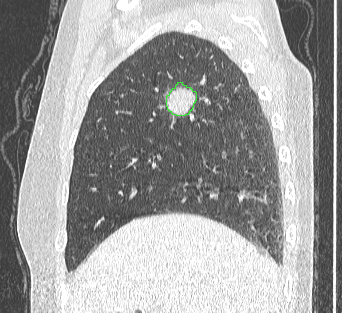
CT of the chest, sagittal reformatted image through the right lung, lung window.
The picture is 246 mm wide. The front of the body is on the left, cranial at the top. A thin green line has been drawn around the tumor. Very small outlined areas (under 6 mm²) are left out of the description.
Findings: A solid nodule is seen within the right lung, with aerated lung around it; it measures about 23 by 22 mm here.
Conclusion: Suspicious for primary lung cancer.